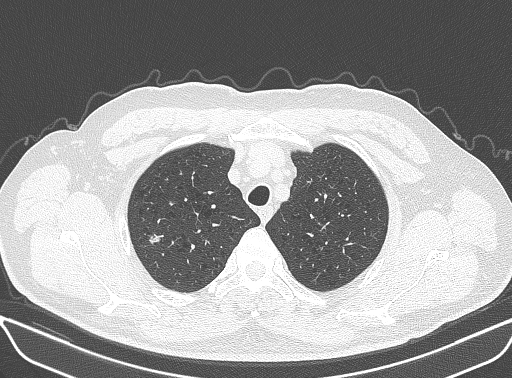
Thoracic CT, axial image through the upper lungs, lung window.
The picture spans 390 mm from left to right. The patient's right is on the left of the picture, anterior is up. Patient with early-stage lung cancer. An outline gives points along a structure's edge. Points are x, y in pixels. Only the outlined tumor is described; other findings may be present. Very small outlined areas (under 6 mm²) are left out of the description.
Nodule in the upper right lung, surrounded by aerated lung, about 12 by 8 mm in this plane. The tumor is larger on the slices below. Its outline runs through 153,234 163,235 163,237 158,242 151,243 149,240 151,235.